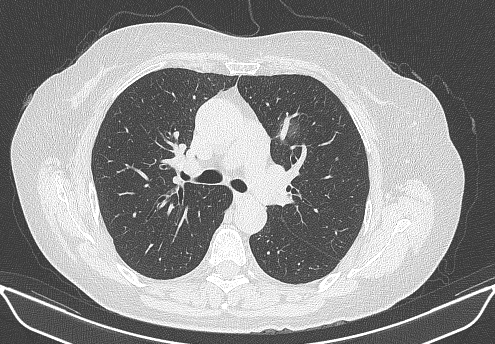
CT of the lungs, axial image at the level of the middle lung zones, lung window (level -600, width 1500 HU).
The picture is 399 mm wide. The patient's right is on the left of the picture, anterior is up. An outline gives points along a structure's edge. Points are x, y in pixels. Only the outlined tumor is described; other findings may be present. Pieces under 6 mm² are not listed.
- Findings: There is a pure ground-glass nodule within the mid left lung, with aerated lung around it, toward the front, measuring about 2.4 x 1.7 cm on this slice.
- Position: Its edge follows (291, 119) (297, 121) (301, 131) (293, 139) (289, 138) (287, 136) (287, 134) (285, 133) (283, 138) (284, 144) (281, 144) (279, 143) (279, 135) (276, 134) (276, 131) (278, 131) (279, 129) (288, 129) (289, 128) (289, 121).
- Impression: Concerning for primary lung cancer.